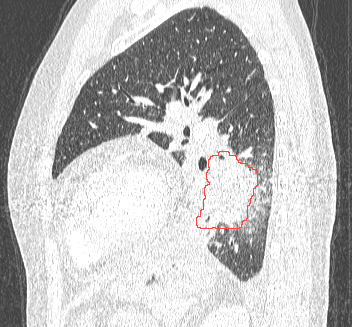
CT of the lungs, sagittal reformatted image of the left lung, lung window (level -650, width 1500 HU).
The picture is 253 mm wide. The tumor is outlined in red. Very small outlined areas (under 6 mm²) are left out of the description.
Findings: This plane shows a solid mass within the lower left lung, posteriorly, about 5.8 x 4.0 cm.
IMPRESSION: Suspicious for primary lung cancer.